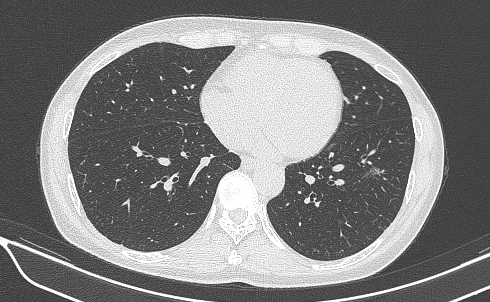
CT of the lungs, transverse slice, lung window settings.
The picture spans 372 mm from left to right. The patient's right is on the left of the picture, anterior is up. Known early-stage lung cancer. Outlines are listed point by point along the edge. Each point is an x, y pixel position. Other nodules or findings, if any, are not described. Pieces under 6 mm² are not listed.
Description: Nodule in the lower left lung, surrounded by aerated lung, about 13 by 9 mm in this plane. The tumor is larger on the slices above. Its edge follows 374,166 378,167 378,169 381,172 380,176 374,175 372,173 370,174 366,173 367,169 370,169.